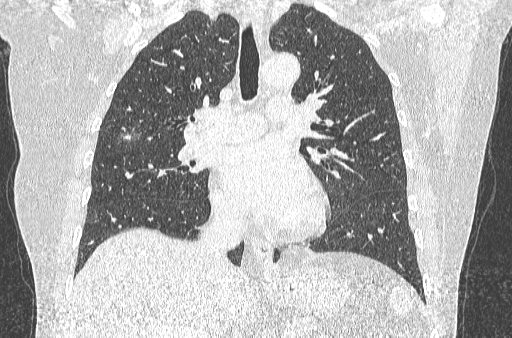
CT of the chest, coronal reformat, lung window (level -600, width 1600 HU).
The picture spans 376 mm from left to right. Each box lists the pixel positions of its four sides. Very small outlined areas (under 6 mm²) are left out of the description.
Nodule within the mid right lung, with aerated lung around it, about 1.5 x 1.2 cm in this plane. Location on the image: left=119, top=129, right=138, bottom=142. Primary lung cancer should be considered.